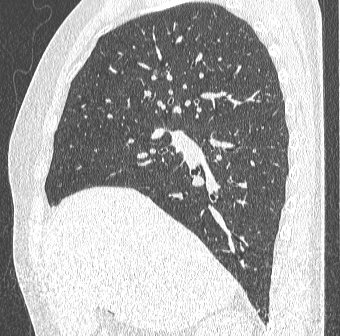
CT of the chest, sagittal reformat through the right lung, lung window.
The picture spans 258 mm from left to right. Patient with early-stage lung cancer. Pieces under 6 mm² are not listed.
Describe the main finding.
There is a nodule in the upper right lung, surrounded by aerated lung, measuring about 1.5 x 1.1 cm on this plane. Only the margin of the tumor lies in this plane.